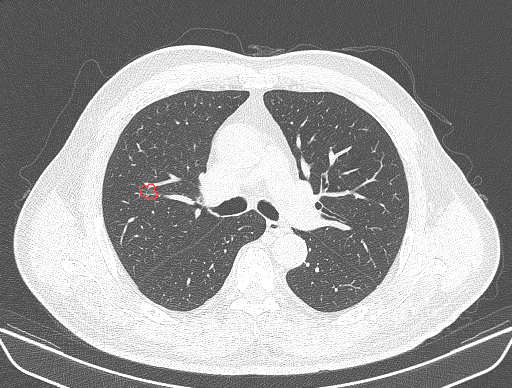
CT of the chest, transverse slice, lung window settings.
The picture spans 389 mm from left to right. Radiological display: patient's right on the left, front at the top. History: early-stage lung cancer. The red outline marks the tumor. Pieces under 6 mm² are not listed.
{"findings": "A pure ground-glass nodule is seen within the mid right lung, with aerated lung around it; it measures about 1.4 x 1.1 cm here.", "impression": "This is the known early-stage lung cancer."}